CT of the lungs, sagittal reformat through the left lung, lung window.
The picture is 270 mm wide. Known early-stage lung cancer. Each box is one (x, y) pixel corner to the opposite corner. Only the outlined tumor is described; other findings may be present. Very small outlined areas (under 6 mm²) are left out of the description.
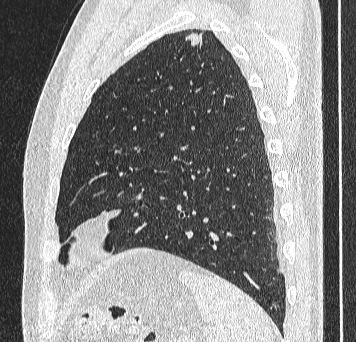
- Findings: A solid nodule is seen in the upper left lung; it measures about 14 by 13 mm here.
- Position: It lies within (186, 32) to (201, 48).
- Impression: In keeping with the known early-stage lung cancer.